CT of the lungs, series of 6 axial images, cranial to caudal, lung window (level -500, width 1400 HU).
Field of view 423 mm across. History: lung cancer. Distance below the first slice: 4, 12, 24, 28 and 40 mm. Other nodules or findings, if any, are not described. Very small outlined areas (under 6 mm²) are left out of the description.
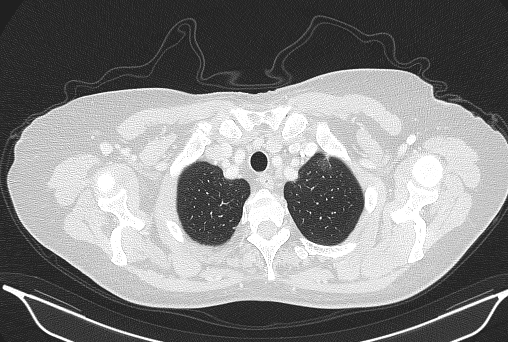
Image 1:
Lesion in the upper left lung, surrounded by aerated lung, about 17 x 14 mm in this plane. This slice lies near the upper end of the tumor.
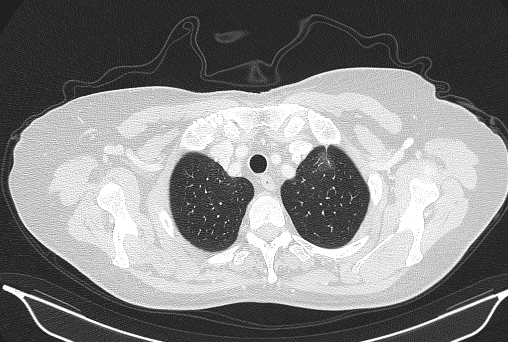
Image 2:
It measures about 24 x 20 mm on this slice.
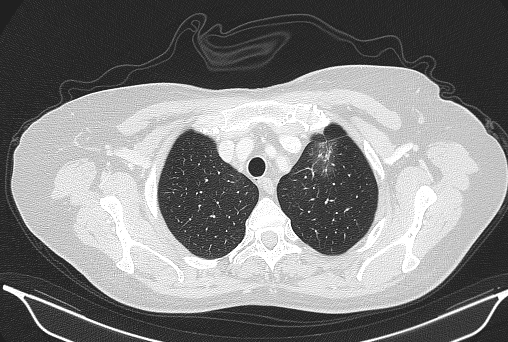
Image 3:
It measures about 3.6 x 2.4 cm on this slice.
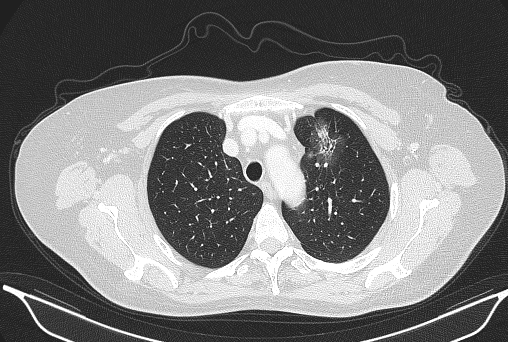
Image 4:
The mass measures about 45 x 37 mm here.
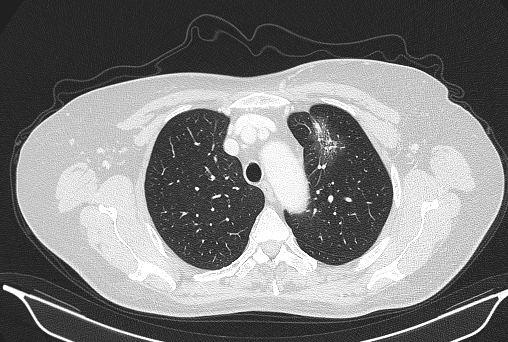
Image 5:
It measures about 45 x 32 mm on this slice.
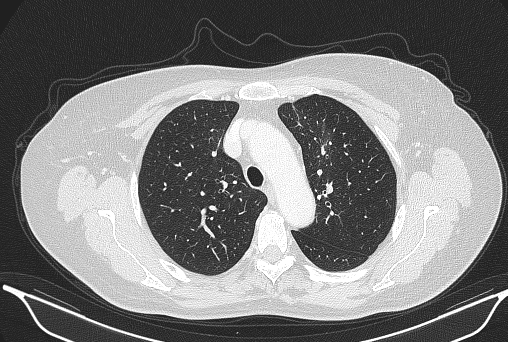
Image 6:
At this level it is about 2.9 x 1.9 cm.
Conclusion: Mass measuring 45 x 37 mm on its widest slice and 43 mm from top to bottom, volume about 25 mL. In keeping with the known lung cancer.